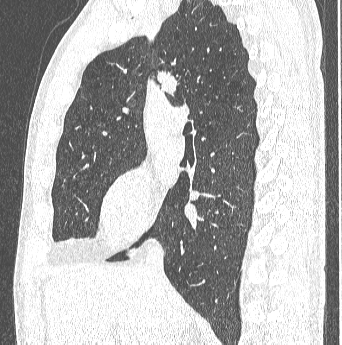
CT of the chest, sagittal reformat through the right lung, lung window (level -700, width 1500 HU).
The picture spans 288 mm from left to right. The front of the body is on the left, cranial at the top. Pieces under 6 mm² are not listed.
- Findings: There is a solid nodule within the upper right lung, measuring about 2.4 x 1.6 cm on this plane.
- Impression: Primary lung cancer should be considered.